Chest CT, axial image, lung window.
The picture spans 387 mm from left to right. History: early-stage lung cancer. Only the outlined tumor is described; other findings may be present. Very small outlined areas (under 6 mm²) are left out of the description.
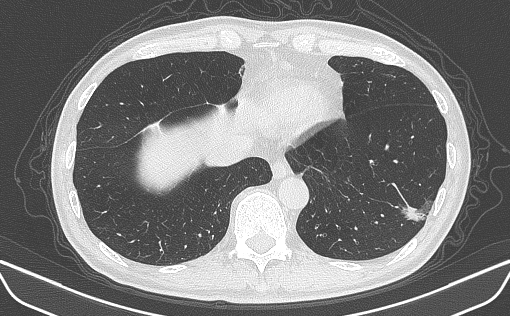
A nodule is seen in the lower left lung, surrounded by aerated lung, toward the back; it measures about 2.1 x 1.2 cm here. In keeping with the known early-stage lung cancer.